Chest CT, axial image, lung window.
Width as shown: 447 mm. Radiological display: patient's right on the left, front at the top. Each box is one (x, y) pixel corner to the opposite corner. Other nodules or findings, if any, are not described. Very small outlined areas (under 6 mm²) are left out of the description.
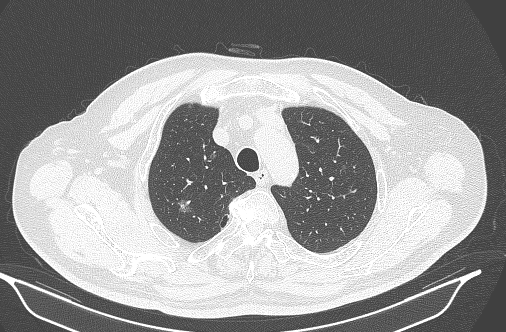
Nodule in the upper right lung, surrounded by aerated lung, about 1.4 x 1.3 cm in this plane. Position: (178, 199) to (191, 213). Concerning for primary lung cancer.